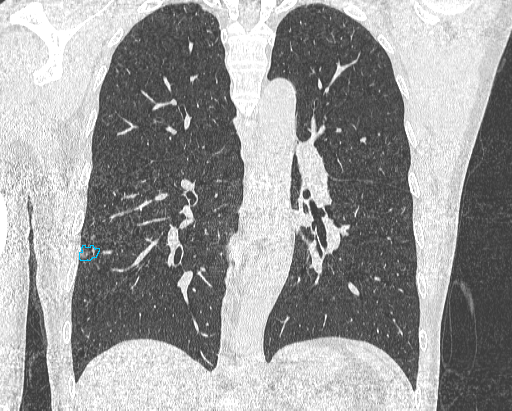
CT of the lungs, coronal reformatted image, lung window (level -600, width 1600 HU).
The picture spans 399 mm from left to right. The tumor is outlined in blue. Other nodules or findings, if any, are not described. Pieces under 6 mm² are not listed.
Findings: Nodule within the lower right lung, about 1.6 x 1.2 cm in this plane.
Conclusion: Concerning for primary lung cancer.